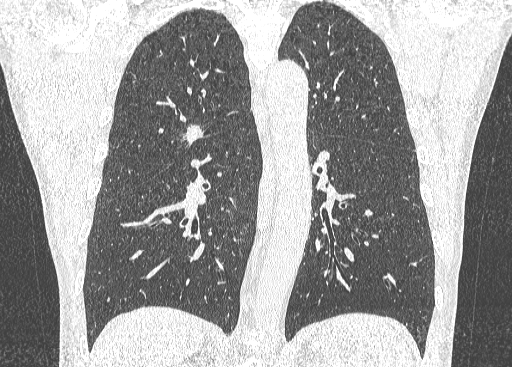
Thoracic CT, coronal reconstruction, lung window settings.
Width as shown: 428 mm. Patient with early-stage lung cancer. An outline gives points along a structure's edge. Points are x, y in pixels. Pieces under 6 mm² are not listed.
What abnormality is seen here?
This plane shows a solid nodule within the mid right lung, with aerated lung around it, about 2.1 x 1.7 cm. This is the known early-stage lung cancer.
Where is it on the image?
Its outline runs through (194, 122) (203, 127) (204, 131) (200, 139) (196, 143) (188, 145) (186, 144) (186, 138) (183, 135) (184, 128) (188, 124) (190, 126).